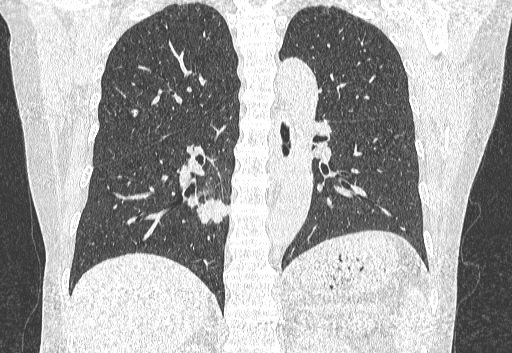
Chest CT, coronal reconstruction, lung window settings.
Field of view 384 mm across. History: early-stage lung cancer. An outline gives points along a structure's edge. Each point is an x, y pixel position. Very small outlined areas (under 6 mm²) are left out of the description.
FINDINGS: There is a solid nodule within the lower right lung, measuring about 25 x 19 mm on this plane. Its edge follows 203,203 227,204 226,214 222,216 221,224 201,222 198,216 198,212 196,211 196,205 201,205.
Conclusion: This is the known early-stage lung cancer.